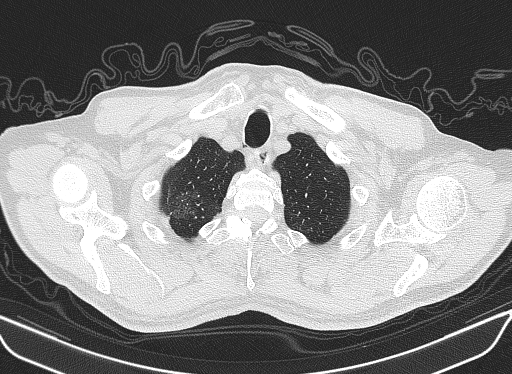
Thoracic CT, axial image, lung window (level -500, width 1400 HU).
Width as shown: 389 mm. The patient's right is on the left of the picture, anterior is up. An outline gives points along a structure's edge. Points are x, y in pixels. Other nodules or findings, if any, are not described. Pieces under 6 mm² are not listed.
Findings: This slice shows a lesion within the upper right lung, with aerated lung around it, about 30 by 25 mm. Outline: 187,184 192,185 193,188 201,195 201,199 197,203 200,207 200,211 199,213 188,218 187,220 180,221 176,217 172,216 171,214 171,211 174,208 171,206 170,200 177,192 176,191 177,186 179,185 184,186.
Conclusion: Primary lung cancer should be considered.